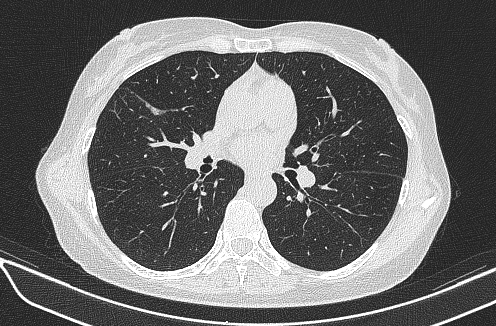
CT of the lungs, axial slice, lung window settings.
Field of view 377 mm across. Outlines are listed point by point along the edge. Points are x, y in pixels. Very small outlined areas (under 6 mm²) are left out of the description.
A lesion is seen in the mid right lung, surrounded by aerated lung, toward the front; it measures about 18 by 10 mm here. This slice lies near the upper end of the tumor. Its edge follows 148,102 153,107 159,110 164,109 165,113 161,117 154,116 152,113 147,111 144,107 145,104.